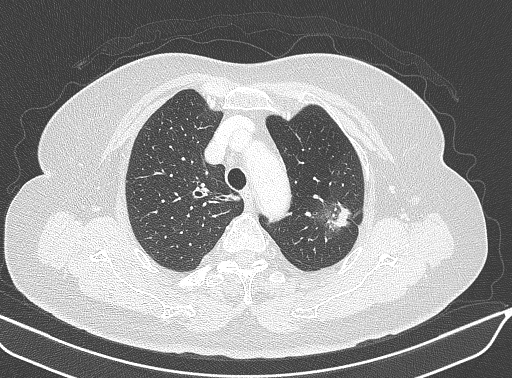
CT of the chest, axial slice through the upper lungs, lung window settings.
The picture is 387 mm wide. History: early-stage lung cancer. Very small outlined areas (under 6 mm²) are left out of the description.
Lesion within the upper left lung, with aerated lung around it, toward the back, about 30 x 28 mm in this plane. In keeping with the known early-stage lung cancer.